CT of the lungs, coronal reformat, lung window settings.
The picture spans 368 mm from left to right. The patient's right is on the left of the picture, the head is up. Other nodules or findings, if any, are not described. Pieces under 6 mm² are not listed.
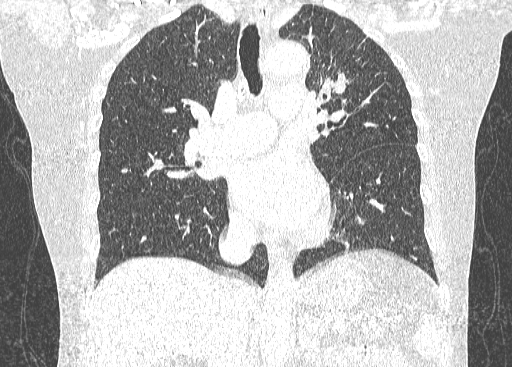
This plane shows a lesion within the upper left lung, about 2.7 x 1.5 cm. This plane passes near the tumor's edge.